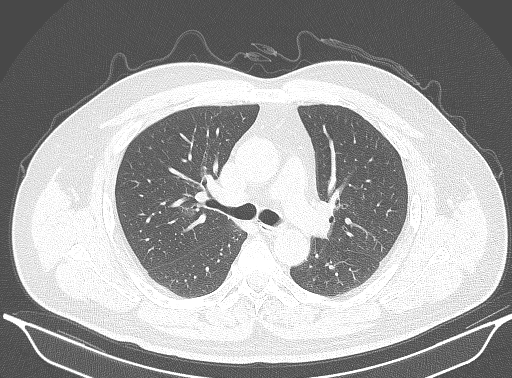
CT of the chest, axial slice, lung window (level -700, width 1500 HU).
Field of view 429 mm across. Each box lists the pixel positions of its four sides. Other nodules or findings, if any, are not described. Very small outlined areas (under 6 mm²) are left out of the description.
Nodule within the right lung, with aerated lung around it, about 13 by 9 mm in this plane. The tumor is larger on the slices below. It lies within left=182, top=206, right=196, bottom=216.